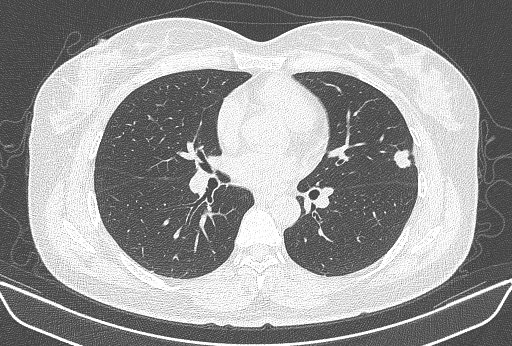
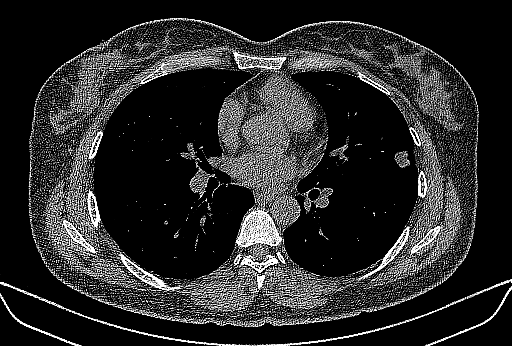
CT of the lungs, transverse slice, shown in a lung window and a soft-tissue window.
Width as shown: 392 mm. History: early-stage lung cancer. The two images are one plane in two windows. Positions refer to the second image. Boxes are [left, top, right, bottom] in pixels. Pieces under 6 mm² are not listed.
On this image: This slice shows a solid nodule in the mid left lung, surrounded by aerated lung, about 1.6 x 1.2 cm. Location on the image: [395, 148, 410, 167].
IMPRESSION: This is the known early-stage lung cancer.